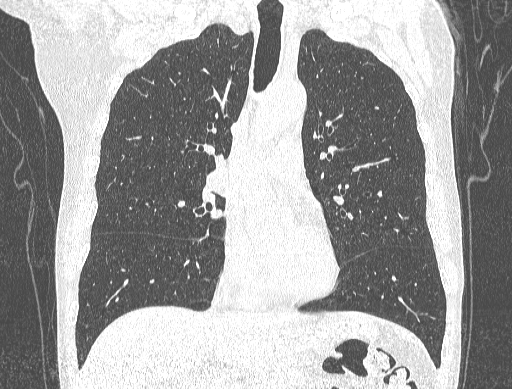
CT of the chest, coronal reconstruction, lung window (level -700, width 1500 HU).
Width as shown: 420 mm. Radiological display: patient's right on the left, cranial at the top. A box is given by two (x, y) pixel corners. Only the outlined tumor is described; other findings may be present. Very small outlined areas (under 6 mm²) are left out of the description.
There is a nodule in the mid left lung, measuring about 7 x 6 mm on this plane. Only the margin of the tumor lies in this plane. Position: (324, 199)-(331, 204).